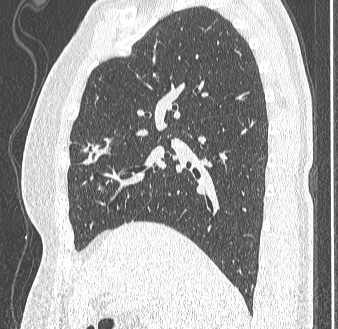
CT of the lungs, sagittal reconstruction through the right lung, lung window settings.
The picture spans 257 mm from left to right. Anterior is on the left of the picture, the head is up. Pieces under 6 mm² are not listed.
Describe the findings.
This plane shows a nodule within the mid right lung, with aerated lung around it, toward the front, about 20 x 14 mm. Concerning for primary lung cancer.